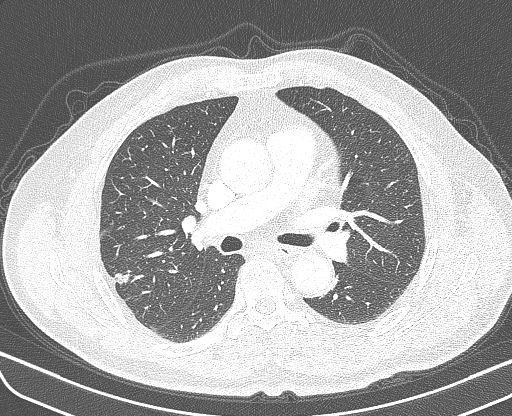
CT of the chest, series of 7 axial images, cranial to caudal, lung window settings.
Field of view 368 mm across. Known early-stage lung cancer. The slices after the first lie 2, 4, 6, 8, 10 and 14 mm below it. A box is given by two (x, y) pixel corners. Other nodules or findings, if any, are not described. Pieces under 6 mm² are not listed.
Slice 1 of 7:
This slice shows a solid nodule in the mid right lung, toward the back, about 16 x 12 mm.
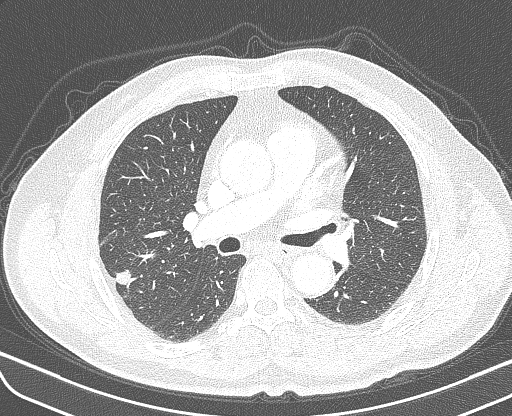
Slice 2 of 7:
The solid nodule measures about 1.6 x 1.3 cm here.
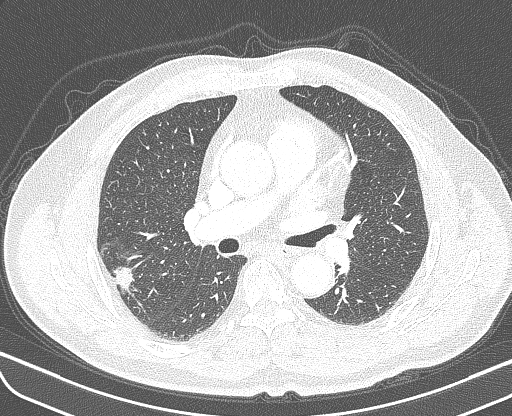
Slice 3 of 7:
There is a solid nodule within the mid right lung, toward the back, measuring about 18 by 16 mm on this slice.
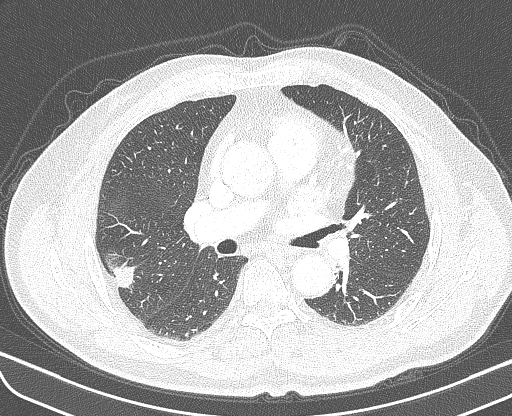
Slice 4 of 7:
There is a solid nodule within the mid right lung, toward the back, measuring about 1.8 x 1.6 cm on this slice.
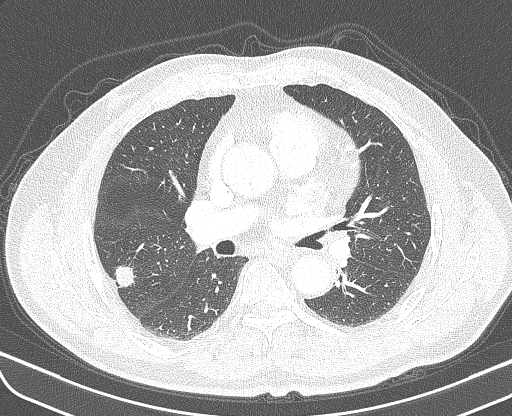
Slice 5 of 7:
Solid nodule in the mid right lung, surrounded by aerated lung, posteriorly, about 1.8 x 1.6 cm in this plane.
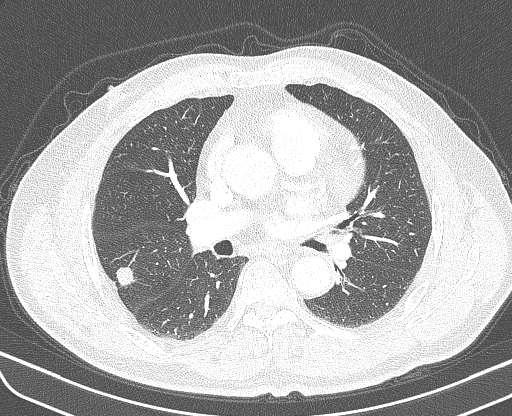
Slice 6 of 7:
The solid nodule measures about 17 by 15 mm here.
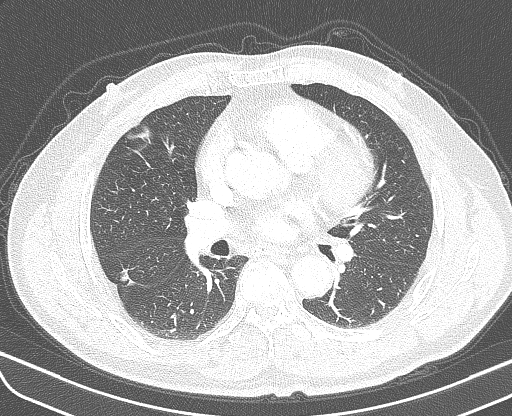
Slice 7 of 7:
The nodule measures about 13 by 10 mm here. It lies within (120, 268)-(132, 284).
Impression: Solid nodule measuring 18 by 16 mm on its widest slice and 20 mm from top to bottom, volume about 2.5 mL. In keeping with the known early-stage lung cancer.